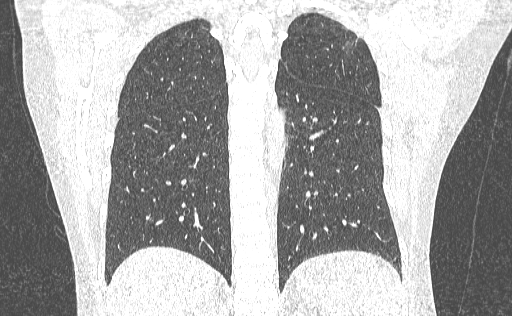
CT of the chest, coronal reconstruction, lung window settings.
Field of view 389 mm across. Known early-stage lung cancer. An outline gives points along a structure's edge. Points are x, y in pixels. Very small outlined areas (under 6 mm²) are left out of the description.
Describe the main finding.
A nodule is seen within the upper left lung; it measures about 16 x 10 mm here. In keeping with the known early-stage lung cancer.
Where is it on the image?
Its edge follows 349,34 351,36 354,34 355,46 354,48 346,52 345,50 342,50 342,45.